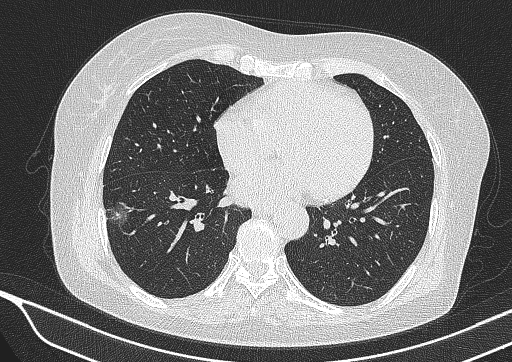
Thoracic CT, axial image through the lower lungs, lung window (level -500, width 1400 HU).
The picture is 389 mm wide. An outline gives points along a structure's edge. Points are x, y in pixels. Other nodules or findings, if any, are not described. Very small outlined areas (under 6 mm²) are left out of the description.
There is a nodule within the lower right lung, measuring about 22 x 18 mm on this slice. Outline: (120, 199) (124, 199) (126, 201) (125, 206) (128, 209) (127, 217) (128, 219) (124, 223) (115, 226) (112, 222) (107, 219) (108, 213) (107, 211) (118, 204) (119, 203) (118, 201). Concerning for primary lung cancer.